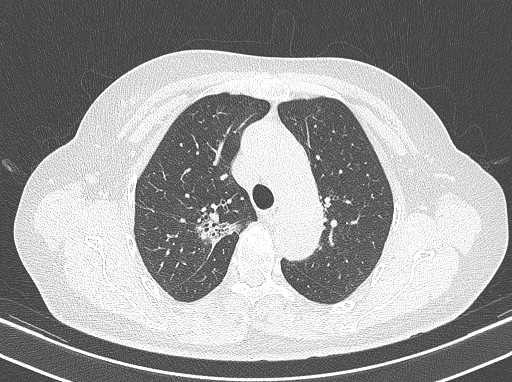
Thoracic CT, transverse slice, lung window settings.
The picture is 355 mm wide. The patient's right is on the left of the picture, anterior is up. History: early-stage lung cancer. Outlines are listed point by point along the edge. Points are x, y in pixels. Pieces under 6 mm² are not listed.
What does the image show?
This slice shows a solid mass within the right lung, about 30 x 24 mm. In keeping with the known early-stage lung cancer.
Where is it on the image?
Outline: 210,212 216,214 218,217 218,221 222,224 231,222 235,227 234,231 231,234 227,237 222,236 220,240 213,246 201,239 198,235 194,235 193,233 197,227 197,220 202,215.